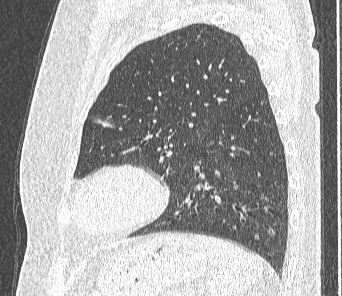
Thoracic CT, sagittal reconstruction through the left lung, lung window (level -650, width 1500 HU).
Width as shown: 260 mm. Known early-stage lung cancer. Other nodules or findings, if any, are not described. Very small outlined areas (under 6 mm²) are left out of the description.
Findings: A nodule is seen within the mid left lung, with aerated lung around it, anteriorly; it measures about 1.7 x 1.3 cm here.
Conclusion: This is the known early-stage lung cancer.